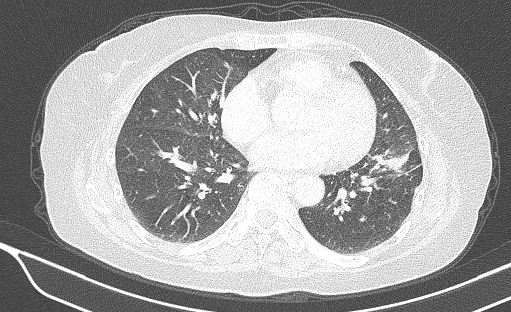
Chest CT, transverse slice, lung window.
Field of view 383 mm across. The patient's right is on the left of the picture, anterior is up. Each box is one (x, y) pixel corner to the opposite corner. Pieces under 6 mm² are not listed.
FINDINGS: A lesion is seen in the lower left lung; it measures about 18 x 14 mm here. This slice lies near the lower end of the tumor. Position: (384, 155) to (407, 174).